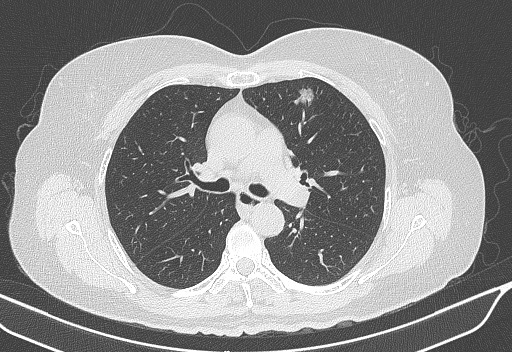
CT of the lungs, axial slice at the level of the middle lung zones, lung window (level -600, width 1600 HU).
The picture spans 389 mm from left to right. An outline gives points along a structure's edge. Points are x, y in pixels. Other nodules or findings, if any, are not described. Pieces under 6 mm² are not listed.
Findings: A nodule is seen in the mid left lung, surrounded by aerated lung, anteriorly; it measures about 15 by 15 mm here. Its outline runs through 306,88 312,89 314,91 313,99 308,107 304,103 301,103 297,100 300,90.
Conclusion: Concerning for primary lung cancer.